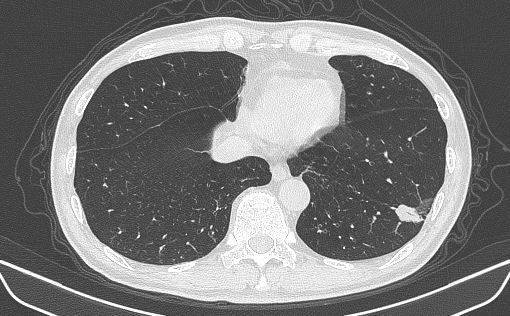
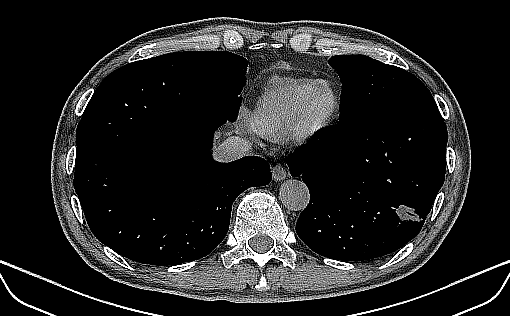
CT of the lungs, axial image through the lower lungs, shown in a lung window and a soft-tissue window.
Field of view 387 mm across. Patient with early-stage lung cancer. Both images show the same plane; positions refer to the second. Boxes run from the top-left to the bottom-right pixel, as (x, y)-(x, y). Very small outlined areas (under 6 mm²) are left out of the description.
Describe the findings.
This slice shows a nodule within the lower left lung, with aerated lung around it, posteriorly, about 23 x 15 mm. In keeping with the known early-stage lung cancer.
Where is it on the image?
Its bounding box is (396, 204)-(422, 224).